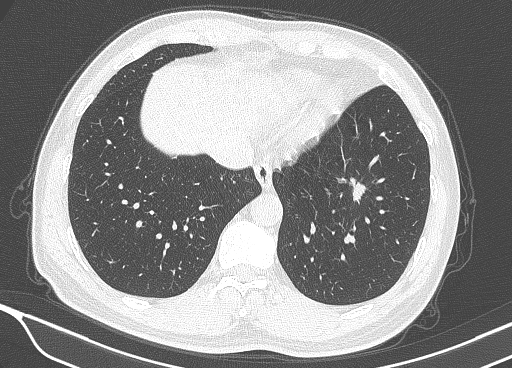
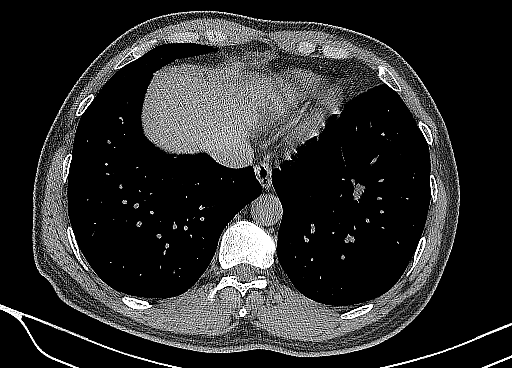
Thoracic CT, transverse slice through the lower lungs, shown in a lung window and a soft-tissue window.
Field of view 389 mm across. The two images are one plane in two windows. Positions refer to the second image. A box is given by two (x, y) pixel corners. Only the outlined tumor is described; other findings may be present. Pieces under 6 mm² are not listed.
- Findings: Solid nodule in the lower left lung, surrounded by aerated lung, about 20 by 12 mm in this plane.
- Position: Its bounding box is (349, 177)-(365, 202).
- Impression: Suspicious for primary lung cancer.